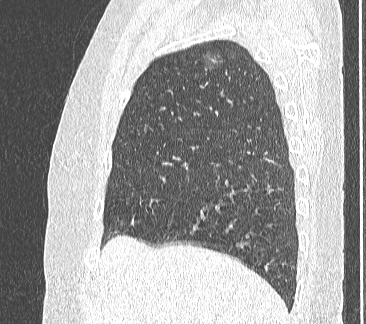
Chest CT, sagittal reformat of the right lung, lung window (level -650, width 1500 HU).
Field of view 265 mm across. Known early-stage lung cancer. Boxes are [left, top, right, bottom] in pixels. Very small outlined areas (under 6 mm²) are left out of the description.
Description: Pure ground-glass nodule within the upper right lung, with aerated lung around it, about 1.8 x 1.6 cm in this plane. Location on the image: [205, 51, 222, 71].
Conclusion: In keeping with the known early-stage lung cancer.